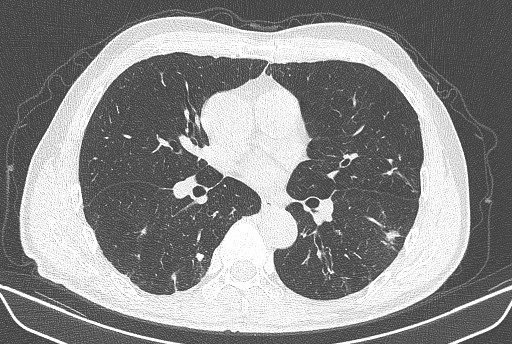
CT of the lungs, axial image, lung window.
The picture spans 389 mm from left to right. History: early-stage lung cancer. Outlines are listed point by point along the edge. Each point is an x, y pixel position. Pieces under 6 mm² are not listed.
This slice shows a nodule within the mid left lung, with aerated lung around it, posteriorly, about 16 by 13 mm. Outline: 384,228 386,229 388,228 390,231 395,229 393,231 394,232 398,231 399,236 397,238 395,237 394,238 393,245 391,247 388,247 388,245 385,242 385,239 383,238 386,237 386,235 384,234 386,231 384,230. This is the known early-stage lung cancer.